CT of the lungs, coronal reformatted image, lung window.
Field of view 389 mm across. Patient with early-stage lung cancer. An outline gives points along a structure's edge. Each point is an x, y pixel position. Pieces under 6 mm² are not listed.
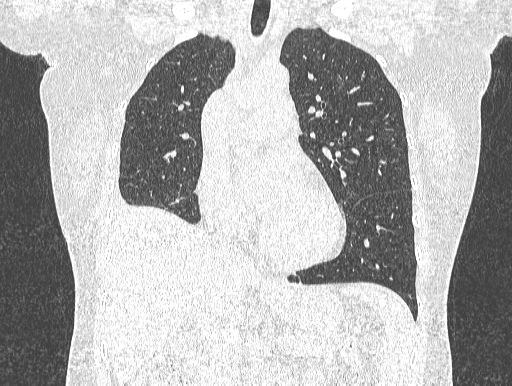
Nodule within the upper left lung, with aerated lung around it, about 10 x 7 mm in this plane. Only the margin of the tumor lies in this plane. Its edge follows 340,76 345,76 345,78 349,80 349,83 347,86 344,86 344,84 340,82.